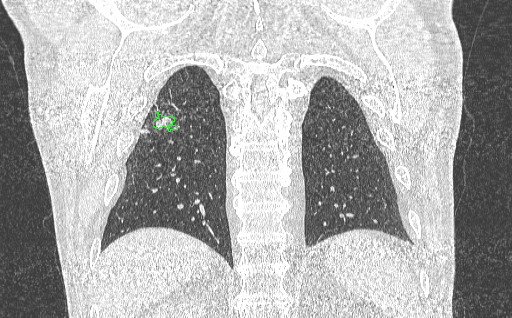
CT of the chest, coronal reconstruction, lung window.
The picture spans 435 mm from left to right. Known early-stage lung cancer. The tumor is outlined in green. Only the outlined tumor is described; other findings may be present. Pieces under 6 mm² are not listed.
Findings: Two separate areas of tumor are outlined on this plane. The tumor lies within the mid right lung, with aerated lung around it. Part 1 measures about 18 by 12 mm. Part 2 measures about 7 x 4 mm.
Conclusion: In keeping with the known early-stage lung cancer.